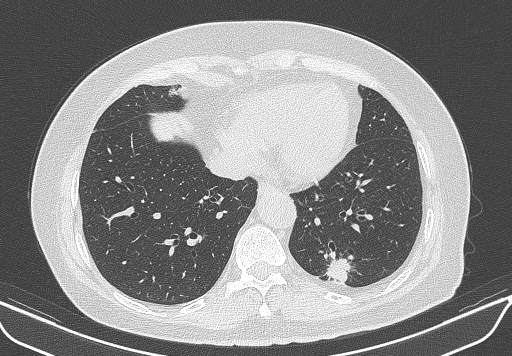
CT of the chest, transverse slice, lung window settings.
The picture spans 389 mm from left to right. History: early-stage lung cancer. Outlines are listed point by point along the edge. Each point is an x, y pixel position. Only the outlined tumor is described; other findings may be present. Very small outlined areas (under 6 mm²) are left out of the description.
FINDINGS: Solid nodule within the lower left lung, toward the back, about 2.2 x 2.1 cm in this plane. Its outline runs through 334,257 338,259 341,257 344,257 347,259 351,266 351,273 349,275 350,276 349,281 338,284 332,281 331,279 327,278 326,269.
Impression: In keeping with the known early-stage lung cancer.